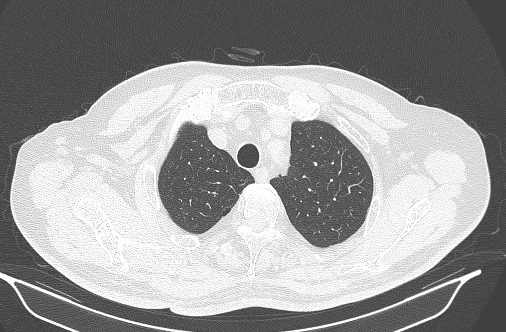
Thoracic CT, series of 6 axial images, cranial to caudal, lung window.
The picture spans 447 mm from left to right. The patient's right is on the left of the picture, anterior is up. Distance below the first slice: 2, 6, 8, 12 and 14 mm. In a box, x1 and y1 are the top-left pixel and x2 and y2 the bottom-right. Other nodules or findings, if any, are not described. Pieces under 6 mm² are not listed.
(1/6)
Nodule in the upper right lung, surrounded by aerated lung, toward the back, about 9 by 8 mm in this plane. Its bounding box is x1=183 y1=206 x2=191 y2=215.
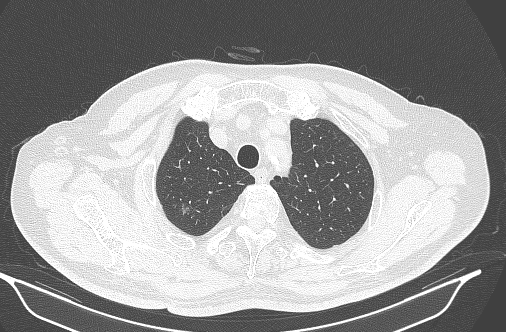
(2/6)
At this level it is about 13 x 10 mm. It lies within x1=179 y1=203 x2=191 y2=215.
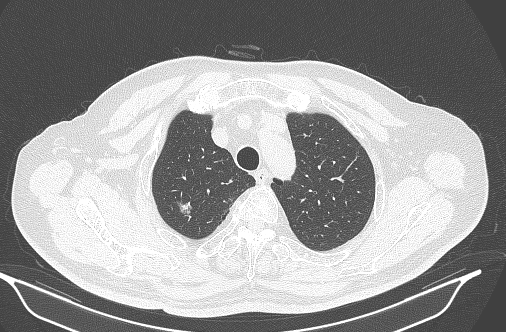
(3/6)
It measures about 1.7 x 1.1 cm on this slice. Location on the image: x1=176 y1=201 x2=193 y2=214.
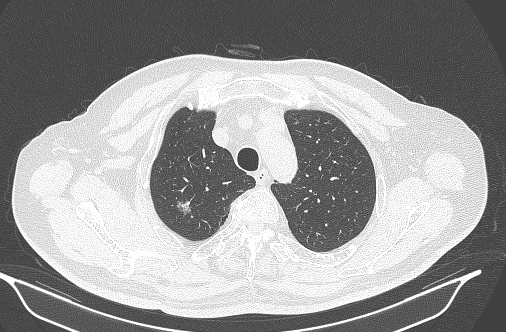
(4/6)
At this level it is about 17 by 13 mm. It lies within x1=176 y1=200 x2=192 y2=213.
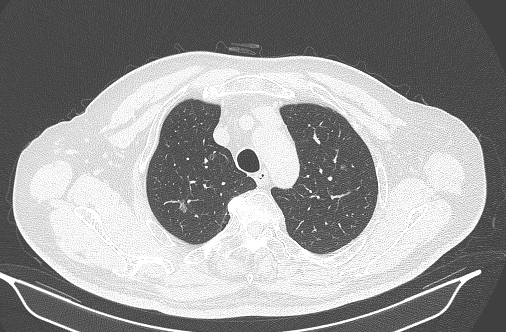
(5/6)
The nodule measures about 1.3 x 1.1 cm here. Its bounding box is x1=179 y1=199 x2=189 y2=212.
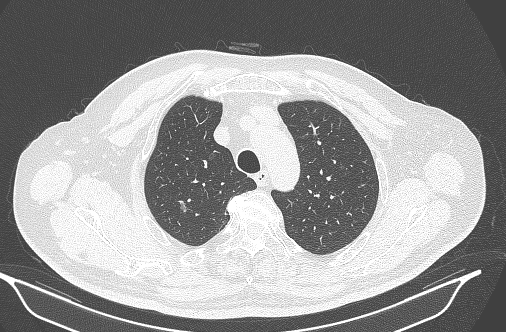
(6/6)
The nodule measures about 11 x 9 mm here. Position: x1=179 y1=201 x2=189 y2=212.
Summary: Nodule measuring 17 x 13 mm on its widest slice and 20 mm from top to bottom, volume about 1.6 mL. Suspicious for primary lung cancer.